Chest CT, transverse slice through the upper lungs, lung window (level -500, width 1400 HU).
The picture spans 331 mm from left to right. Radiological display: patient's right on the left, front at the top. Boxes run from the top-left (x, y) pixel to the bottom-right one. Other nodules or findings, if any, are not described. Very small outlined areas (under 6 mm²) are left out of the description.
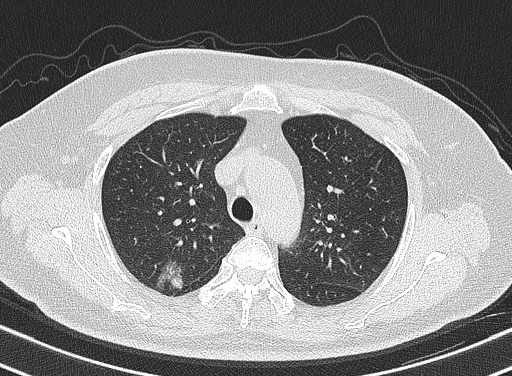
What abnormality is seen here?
There is a nodule in the upper right lung, surrounded by aerated lung, posteriorly, measuring about 20 x 18 mm on this slice. Primary lung cancer should be considered.
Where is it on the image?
It lies within (158, 262) to (185, 288).